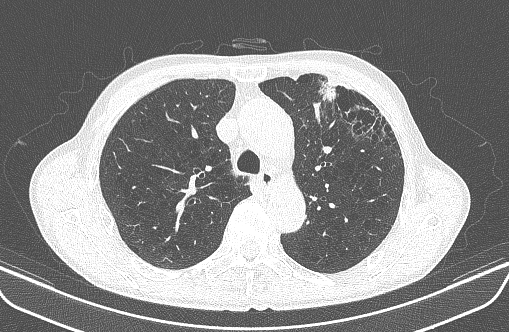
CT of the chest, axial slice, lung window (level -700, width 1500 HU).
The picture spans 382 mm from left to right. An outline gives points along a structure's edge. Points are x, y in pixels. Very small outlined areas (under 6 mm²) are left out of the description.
- Findings: Mass within the upper left lung, toward the front, about 7.0 x 2.8 cm in this plane.
- Position: Its outline runs through 326,78 331,78 339,84 355,89 369,98 372,101 373,106 378,110 379,115 388,122 394,134 393,140 386,145 374,144 369,138 363,135 356,134 343,119 338,118 328,108 327,101 320,94 319,91 321,82.
- Impression: Primary lung cancer should be considered.